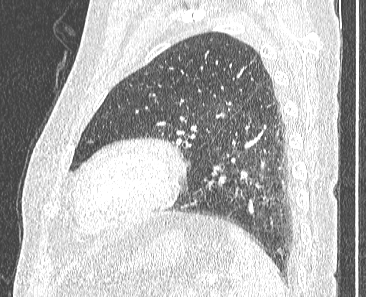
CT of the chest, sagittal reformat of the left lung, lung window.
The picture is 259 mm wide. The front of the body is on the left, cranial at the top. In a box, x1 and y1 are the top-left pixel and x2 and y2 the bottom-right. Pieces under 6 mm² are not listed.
This plane shows a nodule in the mid left lung, surrounded by aerated lung, about 15 by 10 mm. This plane passes near the tumor's edge. It lies within x1=216 y1=102 x2=230 y2=118.